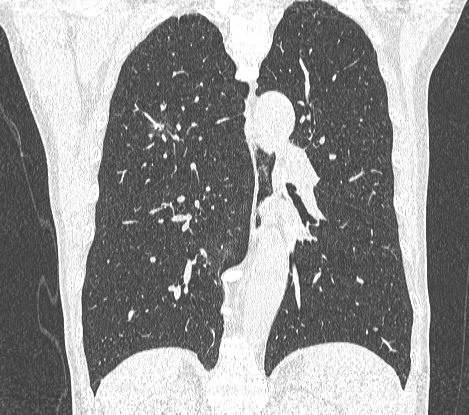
Thoracic CT, coronal reformat, lung window (level -650, width 1500 HU).
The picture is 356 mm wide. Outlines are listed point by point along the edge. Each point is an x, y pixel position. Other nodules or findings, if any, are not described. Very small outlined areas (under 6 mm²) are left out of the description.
FINDINGS: There is a nodule within the right lung, with aerated lung around it, measuring about 2.1 x 1.9 cm on this plane. Its edge follows 157,113 164,113 166,116 171,116 172,120 171,135 168,135 166,137 160,137 157,135 155,131 152,131 150,127 150,121 154,121 156,119.
Impression: Primary lung cancer should be considered.